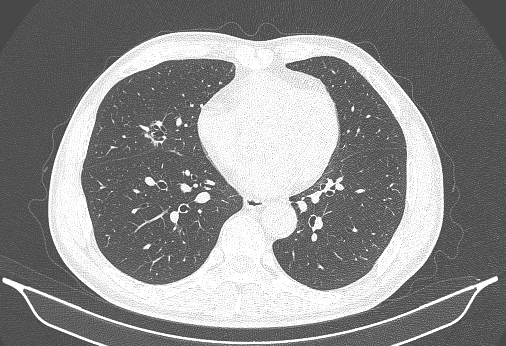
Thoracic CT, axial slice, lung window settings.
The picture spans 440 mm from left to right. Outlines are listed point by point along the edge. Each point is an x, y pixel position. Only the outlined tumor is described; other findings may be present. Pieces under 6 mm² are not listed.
There is a nodule within the right lung, with aerated lung around it, measuring about 2.4 x 2.1 cm on this slice. Its edge follows 154,120 160,121 164,125 168,133 167,135 168,140 164,144 155,144 144,136 148,125. Suspicious for primary lung cancer.